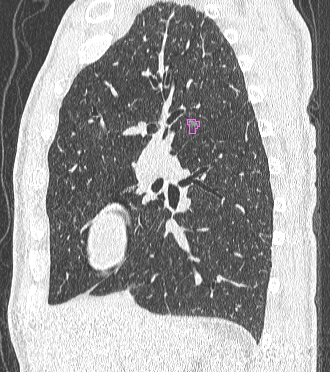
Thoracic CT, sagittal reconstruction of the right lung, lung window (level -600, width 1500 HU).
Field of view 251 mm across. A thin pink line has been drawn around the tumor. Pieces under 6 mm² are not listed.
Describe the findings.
There is a nodule in the right lung, surrounded by aerated lung, measuring about 11 by 10 mm on this plane. This plane passes near the tumor's edge.